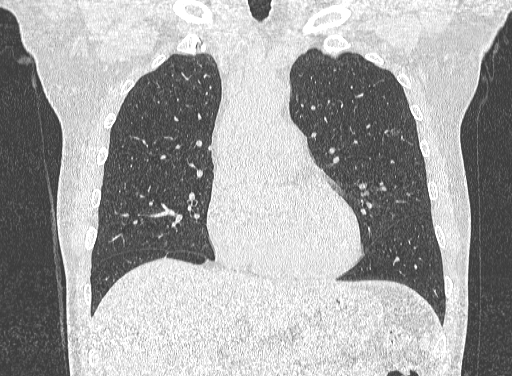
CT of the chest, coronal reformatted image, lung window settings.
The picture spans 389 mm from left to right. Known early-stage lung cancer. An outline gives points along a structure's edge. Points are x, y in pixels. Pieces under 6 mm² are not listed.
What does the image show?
There is a nodule within the mid left lung, with aerated lung around it, measuring about 12 x 11 mm on this plane. In keeping with the known early-stage lung cancer.
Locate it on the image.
Its outline runs through 393,126 396,126 397,128 400,128 401,130 401,135 398,135 394,139 391,136 389,137 387,133 387,129 390,129.